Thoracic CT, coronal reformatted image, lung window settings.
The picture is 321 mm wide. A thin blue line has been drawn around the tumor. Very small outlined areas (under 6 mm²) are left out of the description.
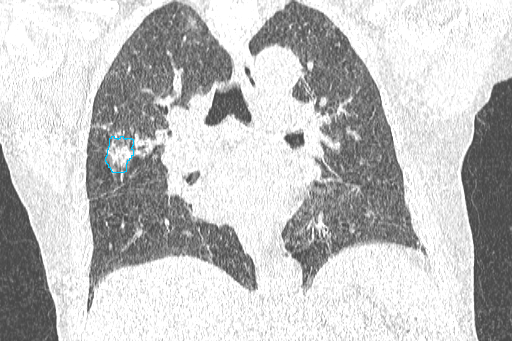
There is a solid nodule within the mid right lung, with aerated lung around it, measuring about 23 x 19 mm on this plane. Primary lung cancer should be considered.